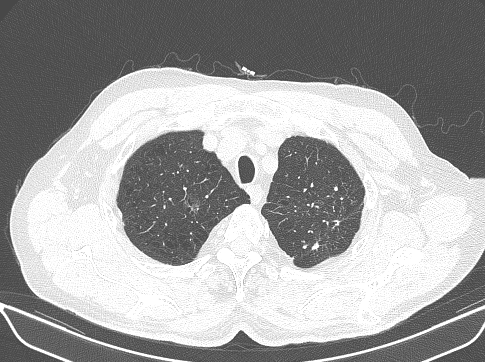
CT of the chest, transverse slice through the upper lungs, lung window settings.
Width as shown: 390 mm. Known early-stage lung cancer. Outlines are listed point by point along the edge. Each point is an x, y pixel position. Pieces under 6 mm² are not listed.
Findings: Ground-glass nodule in the upper right lung, surrounded by aerated lung, about 15 x 14 mm in this plane. Outline: 187,197 189,197 190,200 191,198 200,200 200,209 198,210 197,209 194,212 190,212 186,210 184,207 185,205 184,202 187,199.
IMPRESSION: This is the known early-stage lung cancer.